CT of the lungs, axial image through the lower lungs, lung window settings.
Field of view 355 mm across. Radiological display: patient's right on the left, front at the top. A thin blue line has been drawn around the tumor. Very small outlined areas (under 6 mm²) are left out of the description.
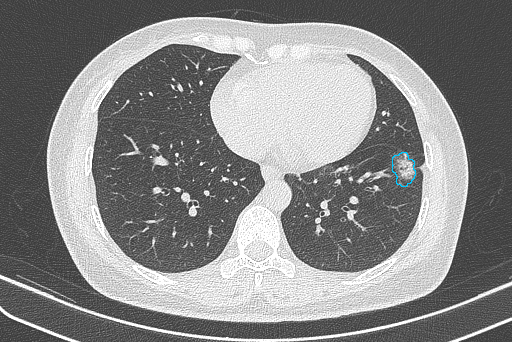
- Findings: Nodule within the lower left lung, with aerated lung around it, about 2.3 x 1.6 cm in this plane.
- Impression: Primary lung cancer should be considered.